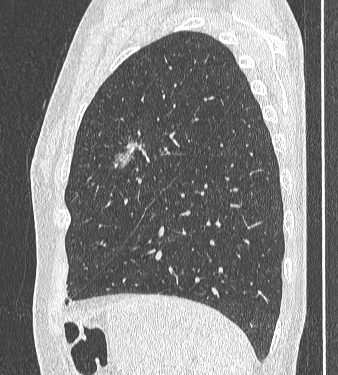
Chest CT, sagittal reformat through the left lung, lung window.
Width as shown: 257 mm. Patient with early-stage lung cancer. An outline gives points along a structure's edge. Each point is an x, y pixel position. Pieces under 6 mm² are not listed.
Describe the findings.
There is a lesion within the mid left lung, with aerated lung around it, measuring about 3.0 x 1.7 cm on this plane. In keeping with the known early-stage lung cancer.
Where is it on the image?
Its edge follows 130,138 135,138 136,141 145,143 146,152 134,153 132,164 129,164 125,168 125,170 120,170 119,167 115,167 114,158 116,154 118,153 118,151 123,151 125,149 126,143 130,141.